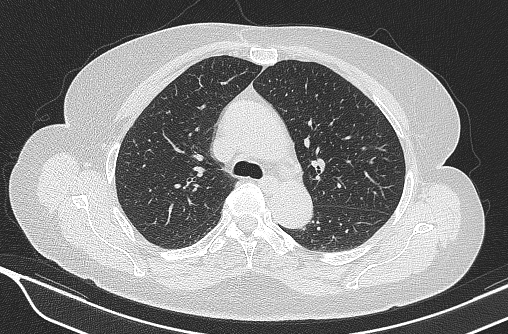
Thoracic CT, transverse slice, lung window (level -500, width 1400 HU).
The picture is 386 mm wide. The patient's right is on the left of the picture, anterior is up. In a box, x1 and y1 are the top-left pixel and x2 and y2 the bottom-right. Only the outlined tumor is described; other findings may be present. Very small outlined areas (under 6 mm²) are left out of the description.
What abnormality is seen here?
This slice shows a nodule in the left lung, surrounded by aerated lung, about 10 x 7 mm. This slice lies near the lower end of the tumor.
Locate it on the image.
Location on the image: x1=375 y1=144 x2=386 y2=152.